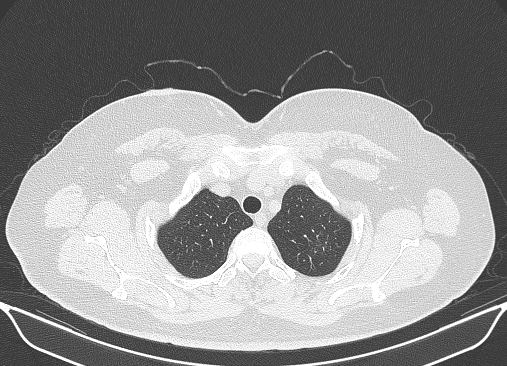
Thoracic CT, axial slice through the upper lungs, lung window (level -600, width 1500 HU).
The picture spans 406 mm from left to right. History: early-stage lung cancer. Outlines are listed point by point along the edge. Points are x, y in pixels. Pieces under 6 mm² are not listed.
FINDINGS: There is a nodule in the upper left lung, surrounded by aerated lung, measuring about 14 by 11 mm on this slice. Its outline runs through 325,240 328,241 329,244 325,249 326,251 324,253 320,249 314,248 313,246 314,243 316,245 320,245.
IMPRESSION: In keeping with the known early-stage lung cancer.